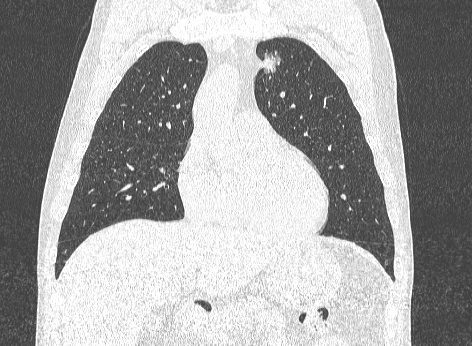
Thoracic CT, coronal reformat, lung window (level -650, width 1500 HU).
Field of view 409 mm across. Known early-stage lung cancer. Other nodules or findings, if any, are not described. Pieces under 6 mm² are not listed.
- Findings: Nodule within the upper left lung, about 2.2 x 1.8 cm in this plane.
- Impression: In keeping with the known early-stage lung cancer.